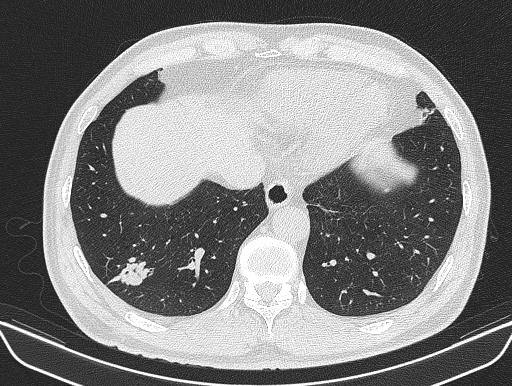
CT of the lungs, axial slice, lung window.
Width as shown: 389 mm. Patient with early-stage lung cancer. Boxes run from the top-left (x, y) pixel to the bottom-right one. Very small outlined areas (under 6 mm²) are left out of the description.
{"findings": "Solid mass within the lower right lung, with aerated lung around it, posteriorly, about 3.0 x 2.4 cm in this plane.", "position": "Its bounding box is (111, 256) to (149, 286).", "impression": "In keeping with the known early-stage lung cancer."}